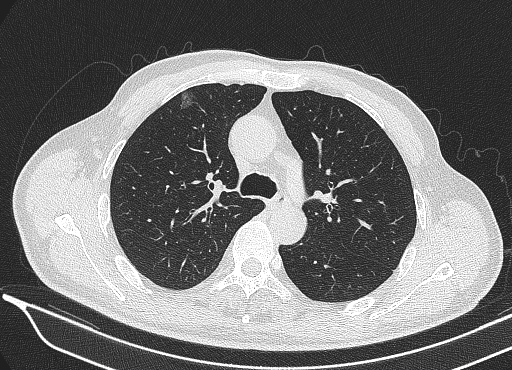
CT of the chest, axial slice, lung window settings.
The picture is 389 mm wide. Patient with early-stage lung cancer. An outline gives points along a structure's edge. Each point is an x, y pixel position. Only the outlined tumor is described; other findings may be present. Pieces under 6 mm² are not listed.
Findings: Pure ground-glass nodule within the right lung, toward the front, about 15 by 12 mm in this plane. Its outline runs through 185,91 189,92 192,91 191,94 195,97 195,101 192,106 188,105 186,108 183,108 180,105 180,102 182,100 182,95.
Conclusion: In keeping with the known early-stage lung cancer.